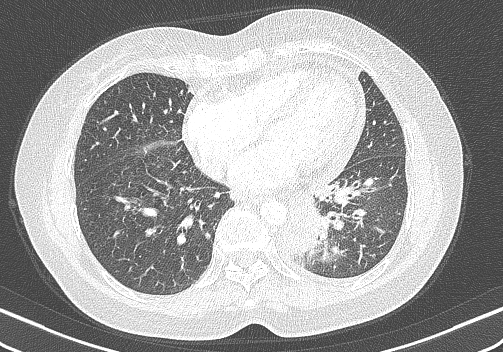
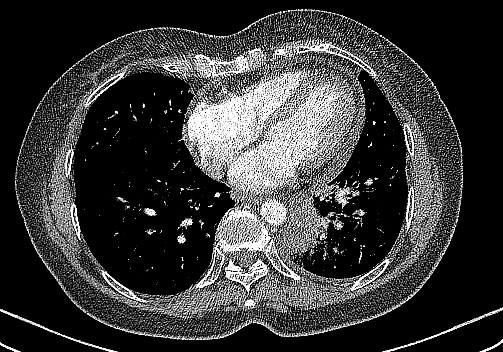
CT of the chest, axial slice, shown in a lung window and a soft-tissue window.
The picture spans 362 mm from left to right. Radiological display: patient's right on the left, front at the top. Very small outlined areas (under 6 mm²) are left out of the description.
This slice shows a solid mass within the lower left lung, about 39 x 32 mm. It has a median attenuation of about 50 HU. Suspicious for primary lung cancer.